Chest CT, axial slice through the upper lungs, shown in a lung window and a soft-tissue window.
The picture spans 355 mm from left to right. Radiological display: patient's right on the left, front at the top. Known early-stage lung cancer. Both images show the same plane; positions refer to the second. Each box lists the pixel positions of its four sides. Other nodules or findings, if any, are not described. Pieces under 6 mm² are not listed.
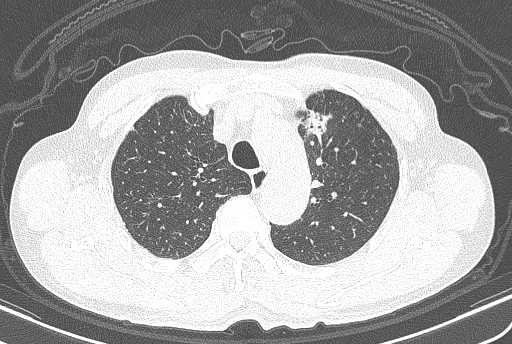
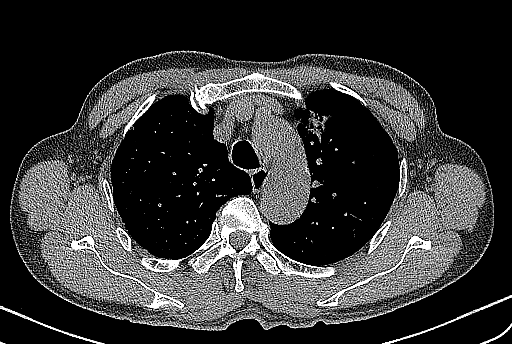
A nodule is seen within the upper left lung, with aerated lung around it, toward the front; it measures about 23 x 19 mm here. It lies within left=303, top=109, right=331, bottom=136. This is the known early-stage lung cancer.